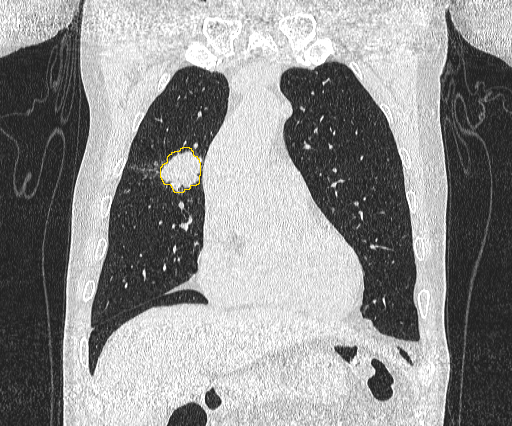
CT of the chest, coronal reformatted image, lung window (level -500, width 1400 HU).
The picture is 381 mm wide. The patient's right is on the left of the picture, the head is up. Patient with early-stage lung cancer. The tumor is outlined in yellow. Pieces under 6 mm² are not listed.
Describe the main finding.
There is a solid mass in the mid right lung, surrounded by aerated lung, measuring about 3.4 x 3.0 cm on this plane. In keeping with the known early-stage lung cancer.